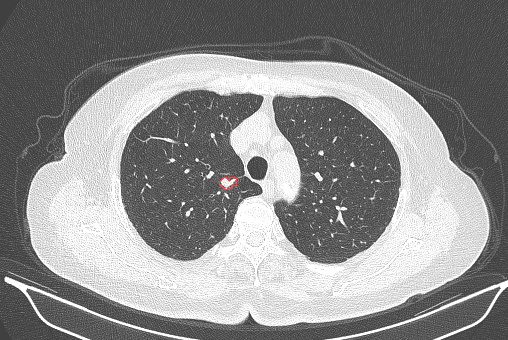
Chest CT, axial image, lung window (level -650, width 1500 HU).
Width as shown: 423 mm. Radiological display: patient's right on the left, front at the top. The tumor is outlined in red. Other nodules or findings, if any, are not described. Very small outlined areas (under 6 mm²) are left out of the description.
- Findings: This slice shows a lesion within the upper right lung, about 14 x 10 mm. The tumor is larger on the slices above.